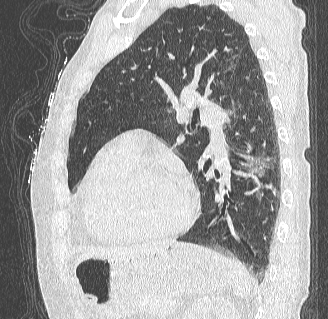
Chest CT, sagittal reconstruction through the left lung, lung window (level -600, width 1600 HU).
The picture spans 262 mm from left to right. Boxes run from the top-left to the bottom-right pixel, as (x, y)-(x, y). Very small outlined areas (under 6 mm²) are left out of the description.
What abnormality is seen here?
A nodule is seen in the left lung, toward the back; it measures about 20 by 17 mm here. Suspicious for primary lung cancer.
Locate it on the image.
It lies within (248, 158)-(269, 176).